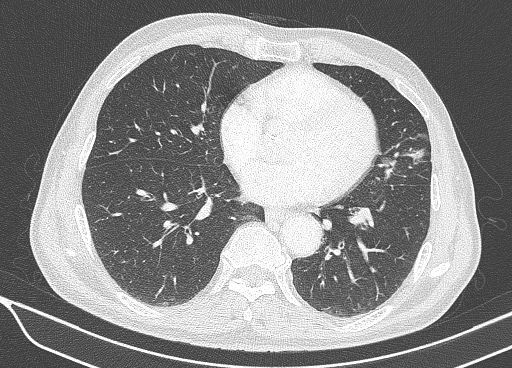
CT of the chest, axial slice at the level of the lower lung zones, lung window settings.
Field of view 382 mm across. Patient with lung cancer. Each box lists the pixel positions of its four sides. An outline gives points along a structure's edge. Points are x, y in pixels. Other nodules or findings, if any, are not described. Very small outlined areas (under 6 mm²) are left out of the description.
Findings: The outlined tumor is cut in two separate parts on this slice. The tumor lies within the lower left lung, with aerated lung around it. Part 1 measures about 16 by 11 mm. Part 2 measures about 6 x 6 mm. The tumor is larger on the slices above. Part 1. Its edge follows (386, 162) (389, 162) (392, 165) (394, 163) (397, 163) (398, 168) (394, 169) (392, 174) (389, 174) (385, 169) (378, 168) (379, 163). Part 2. It lies within left=407, top=163, right=414, bottom=169.